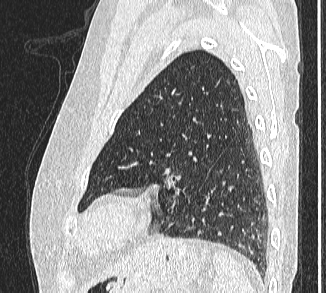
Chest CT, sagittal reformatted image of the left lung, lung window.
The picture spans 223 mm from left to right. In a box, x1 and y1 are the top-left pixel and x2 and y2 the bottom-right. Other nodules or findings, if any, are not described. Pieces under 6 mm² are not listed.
Findings: There is a nodule in the lower left lung, surrounded by aerated lung, measuring about 12 x 6 mm on this plane. It lies within x1=165 y1=171 x2=173 y2=186.
Impression: Concerning for primary lung cancer.